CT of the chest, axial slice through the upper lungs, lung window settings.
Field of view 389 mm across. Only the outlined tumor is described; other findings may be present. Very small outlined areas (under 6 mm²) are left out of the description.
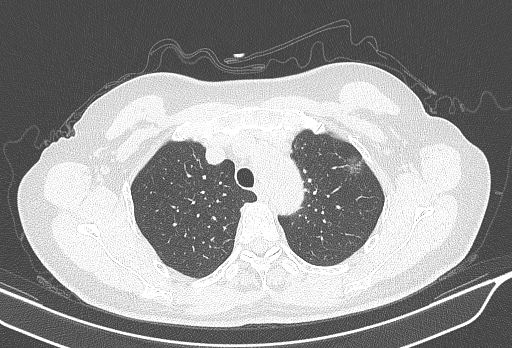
Findings: Nodule in the upper left lung, anteriorly, about 1.7 x 1.5 cm in this plane.
Impression: Suspicious for primary lung cancer.